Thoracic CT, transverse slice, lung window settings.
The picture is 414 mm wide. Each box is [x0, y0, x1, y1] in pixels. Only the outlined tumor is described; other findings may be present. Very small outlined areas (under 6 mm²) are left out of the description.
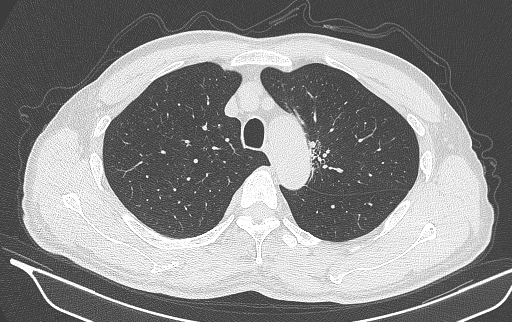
There is a lesion in the upper left lung, measuring about 1.8 x 1.2 cm on this slice. This slice lies near the lower end of the tumor. Its bounding box is [308, 140, 322, 161].